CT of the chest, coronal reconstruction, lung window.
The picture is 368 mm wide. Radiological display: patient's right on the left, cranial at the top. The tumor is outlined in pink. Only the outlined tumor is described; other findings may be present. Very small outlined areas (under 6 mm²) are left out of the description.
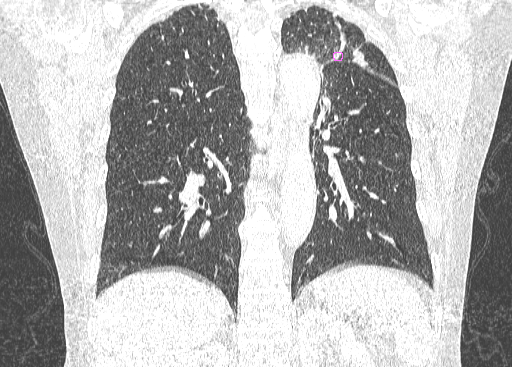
There is a lesion in the upper left lung, surrounded by aerated lung, measuring about 6 by 6 mm on this plane. This plane passes near the tumor's edge.